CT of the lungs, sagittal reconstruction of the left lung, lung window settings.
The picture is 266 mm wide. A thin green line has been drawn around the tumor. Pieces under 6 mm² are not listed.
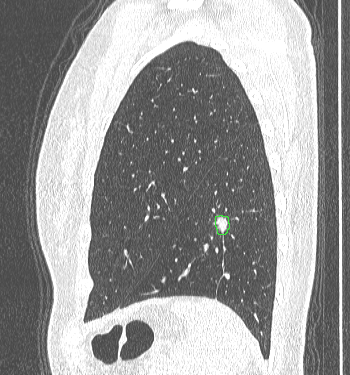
- Findings: This plane shows a nodule in the left lung, surrounded by aerated lung, toward the back, about 14 x 12 mm.
- Impression: Concerning for primary lung cancer.